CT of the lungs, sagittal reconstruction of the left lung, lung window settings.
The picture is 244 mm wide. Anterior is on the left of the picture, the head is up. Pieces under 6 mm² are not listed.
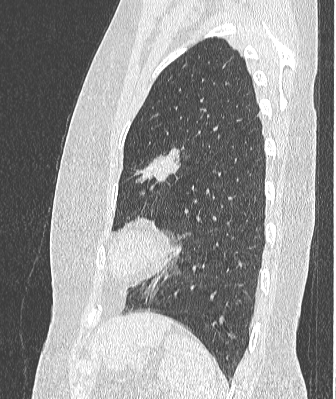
Findings: A solid mass is seen within the mid left lung, with aerated lung around it; it measures about 39 x 20 mm here.
IMPRESSION: Concerning for primary lung cancer.